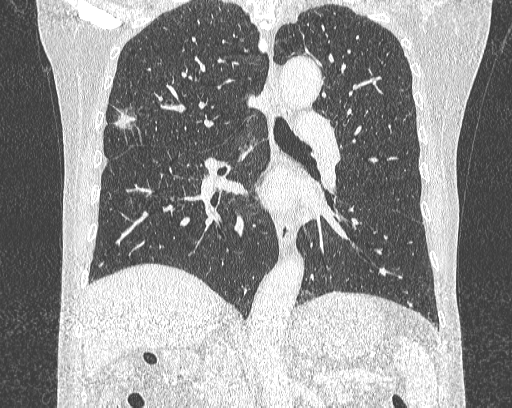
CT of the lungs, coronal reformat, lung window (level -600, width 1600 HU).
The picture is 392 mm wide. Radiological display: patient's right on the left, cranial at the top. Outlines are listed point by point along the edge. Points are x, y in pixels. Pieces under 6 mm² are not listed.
On this image: A nodule is seen in the right lung, surrounded by aerated lung; it measures about 23 by 18 mm here. Its edge follows 130,106 133,107 134,117 136,119 134,127 132,128 132,131 128,130 125,132 123,130 116,130 114,126 114,120 118,119 118,114 120,113 121,108 124,108 125,110 127,108 128,110.
IMPRESSION: Suspicious for primary lung cancer.